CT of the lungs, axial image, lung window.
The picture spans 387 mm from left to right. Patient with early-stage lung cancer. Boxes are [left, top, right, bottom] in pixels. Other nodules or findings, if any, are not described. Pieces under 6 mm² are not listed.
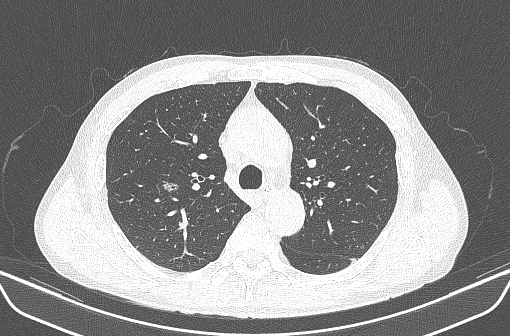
Description: A nodule is seen in the right lung, surrounded by aerated lung; it measures about 12 by 8 mm here. Position: [164, 182, 178, 192].
Summary: This is the known early-stage lung cancer.